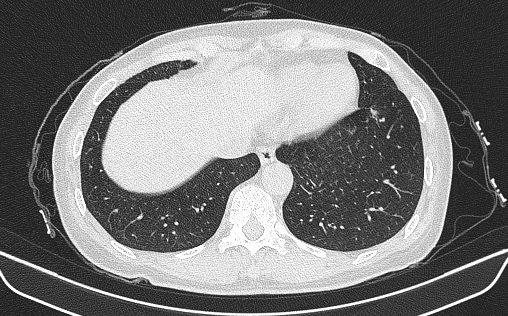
CT of the chest, transverse slice at the level of the lower lung zones, lung window.
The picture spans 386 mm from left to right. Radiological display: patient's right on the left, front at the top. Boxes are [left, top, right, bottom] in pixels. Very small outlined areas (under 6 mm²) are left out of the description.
Description: A nodule is seen within the lower left lung, with aerated lung around it, toward the front; it measures about 6 x 5 mm here. This slice lies near the upper end of the tumor. It lies within [370, 110, 376, 114].